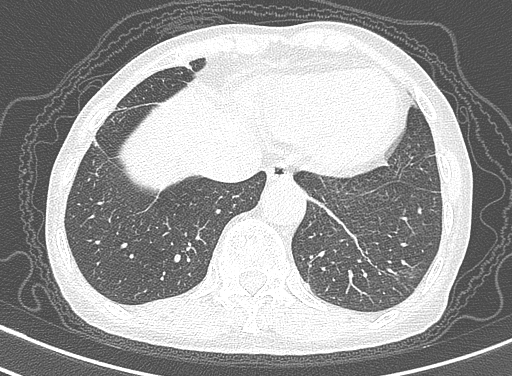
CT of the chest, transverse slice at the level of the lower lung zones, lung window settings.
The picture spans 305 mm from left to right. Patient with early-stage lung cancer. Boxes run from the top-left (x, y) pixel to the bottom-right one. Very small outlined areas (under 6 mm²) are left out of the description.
Nodule within the lower left lung, with aerated lung around it, toward the back, about 9 x 8 mm in this plane. This slice lies near the upper end of the tumor. It lies within (400, 267) to (413, 279).